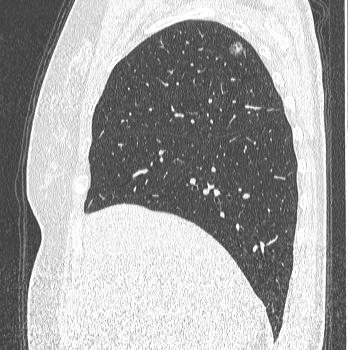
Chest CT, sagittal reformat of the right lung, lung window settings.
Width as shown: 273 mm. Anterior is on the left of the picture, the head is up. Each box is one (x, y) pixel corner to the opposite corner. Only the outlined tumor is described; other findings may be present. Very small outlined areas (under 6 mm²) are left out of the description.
There is a nodule in the upper right lung, surrounded by aerated lung, posteriorly, measuring about 14 by 12 mm on this plane. Its bounding box is (229, 39) to (243, 56). Suspicious for primary lung cancer.